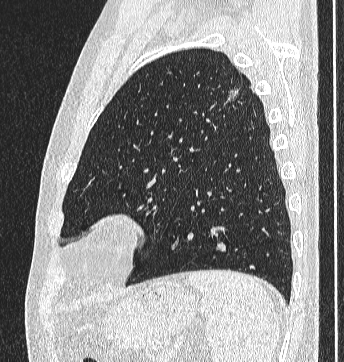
CT of the lungs, sagittal reformatted image through the left lung, lung window (level -500, width 1400 HU).
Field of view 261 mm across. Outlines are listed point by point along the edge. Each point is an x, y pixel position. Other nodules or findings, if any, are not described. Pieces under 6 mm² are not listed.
Nodule within the upper left lung, with aerated lung around it, toward the back, about 16 by 10 mm in this plane. Outline: (235, 86) (237, 87) (241, 86) (242, 91) (238, 92) (238, 98) (235, 100) (235, 102) (230, 102) (227, 99) (228, 91). Suspicious for primary lung cancer.